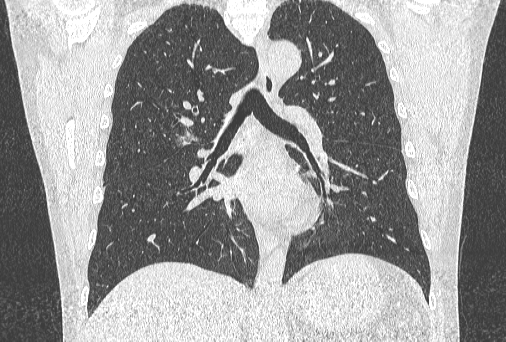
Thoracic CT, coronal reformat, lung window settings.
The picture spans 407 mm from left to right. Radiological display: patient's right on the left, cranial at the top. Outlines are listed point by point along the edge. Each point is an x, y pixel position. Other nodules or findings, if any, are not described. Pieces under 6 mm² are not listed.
FINDINGS: Nodule in the mid right lung, surrounded by aerated lung, about 20 by 18 mm in this plane. Outline: 187,126 196,135 198,142 196,144 191,143 189,146 187,144 186,146 184,146 182,144 181,147 178,147 176,139 178,135 180,137 181,136 181,133 184,131.
Summary: Primary lung cancer should be considered.